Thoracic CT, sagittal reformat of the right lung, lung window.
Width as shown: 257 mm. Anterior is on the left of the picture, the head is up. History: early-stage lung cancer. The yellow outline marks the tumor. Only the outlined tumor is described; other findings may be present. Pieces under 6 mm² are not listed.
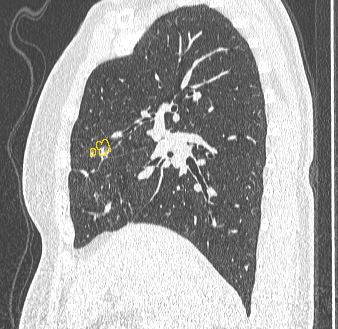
The outlined tumor is cut in two separate parts on this plane. The tumor lies in the mid right lung, surrounded by aerated lung, toward the front. Part 1 measures about 12 by 11 mm. Part 2 measures about 5 by 3 mm. In keeping with the known early-stage lung cancer.